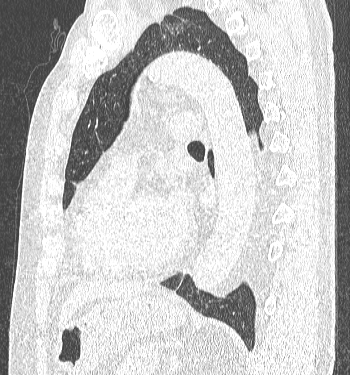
CT of the lungs, sagittal reformat through the left lung, lung window (level -650, width 1500 HU).
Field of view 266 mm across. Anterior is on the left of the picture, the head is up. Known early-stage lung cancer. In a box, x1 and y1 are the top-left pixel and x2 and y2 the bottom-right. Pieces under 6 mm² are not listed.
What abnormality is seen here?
The outlined tumor is cut in two separate parts on this plane. The tumor lies within the upper left lung, with aerated lung around it. Part 1 measures about 1.5 x 1.4 cm. Part 2 measures about 7 by 6 mm. This plane passes near the tumor's edge.
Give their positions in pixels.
Part 1. It lies within x1=163 y1=20 x2=178 y2=36. Part 2. Location on the image: x1=180 y1=22 x2=186 y2=29.